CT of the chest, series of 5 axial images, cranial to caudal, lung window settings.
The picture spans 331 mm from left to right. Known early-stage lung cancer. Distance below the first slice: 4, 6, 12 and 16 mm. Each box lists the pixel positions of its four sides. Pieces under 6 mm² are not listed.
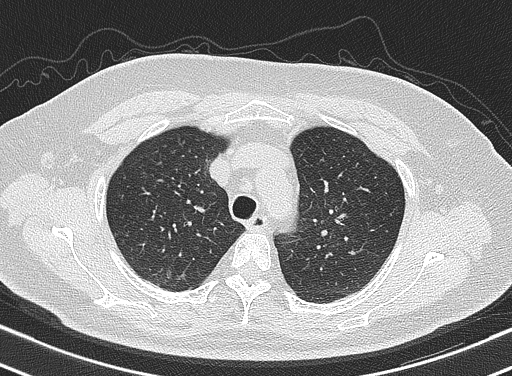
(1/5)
This slice shows a nodule within the upper right lung, posteriorly, about 1.5 x 1.2 cm. The tumor is larger on the slices below.
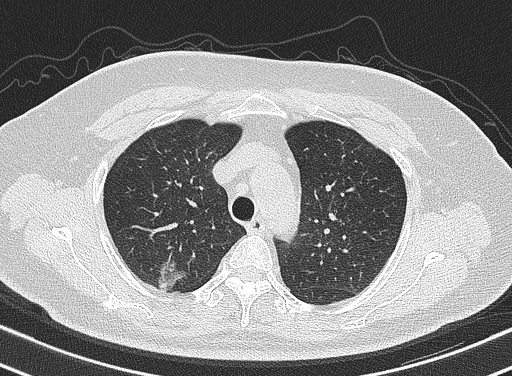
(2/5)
It measures about 21 x 18 mm on this slice.
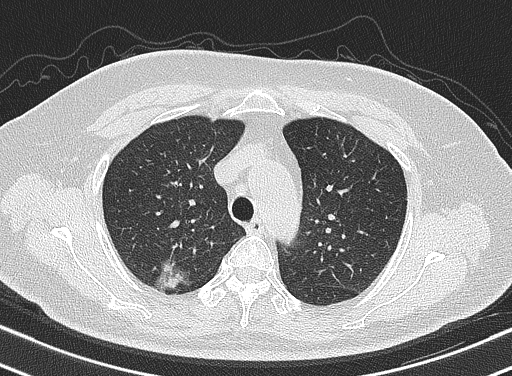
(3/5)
Nodule in the upper right lung, toward the back, about 23 x 19 mm in this plane.
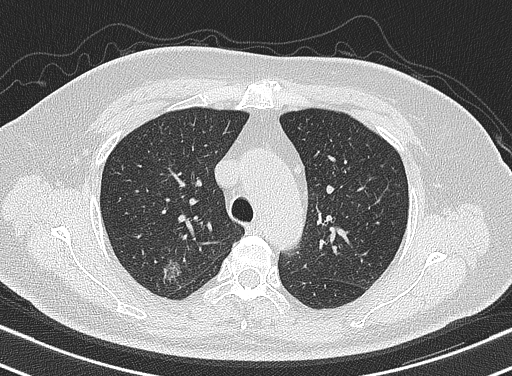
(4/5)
There is a nodule within the right lung, with aerated lung around it, posteriorly, measuring about 14 x 12 mm on this slice. Its bounding box is left=163, top=261, right=181, bottom=280.
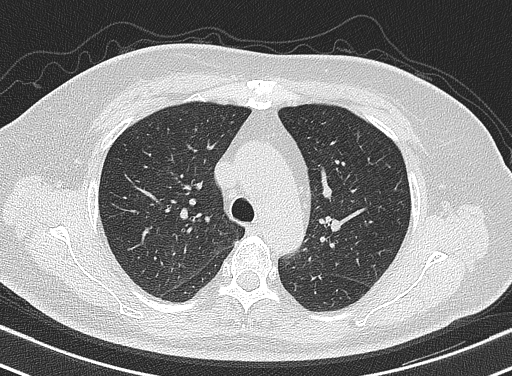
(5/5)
At this level it is about 8 by 4 mm. The tumor is larger on the slices above. Its bounding box is left=170, top=266, right=178, bottom=277.
Impression: The nodule measures 2.3 x 1.9 cm at its widest and spans 18 mm craniocaudally. This is the known early-stage lung cancer.